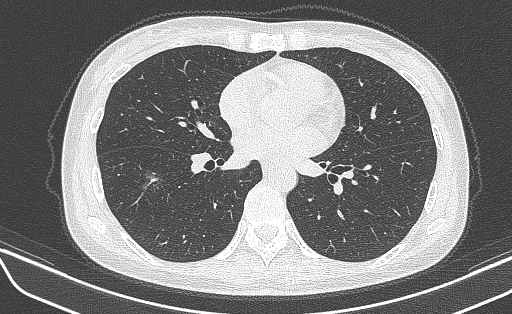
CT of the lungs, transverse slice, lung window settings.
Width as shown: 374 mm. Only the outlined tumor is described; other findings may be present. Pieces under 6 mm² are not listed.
Findings: A nodule is seen in the mid right lung, surrounded by aerated lung; it measures about 20 by 18 mm here.
Impression: Suspicious for primary lung cancer.